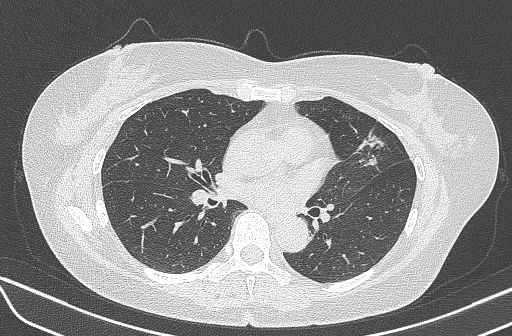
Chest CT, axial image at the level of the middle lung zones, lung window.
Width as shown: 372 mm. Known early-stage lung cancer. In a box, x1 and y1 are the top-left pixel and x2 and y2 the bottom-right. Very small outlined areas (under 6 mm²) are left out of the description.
The outlined tumor is cut in two separate parts on this slice. The tumor lies in the mid left lung, surrounded by aerated lung, toward the front. Part 1 measures about 19 by 11 mm. Part 2 measures about 8 by 5 mm. The tumor is larger on the slices above. Part 1. Its bounding box is x1=359 y1=137 x2=382 y2=151. Part 2. Its bounding box is x1=372 y1=157 x2=378 y2=166.